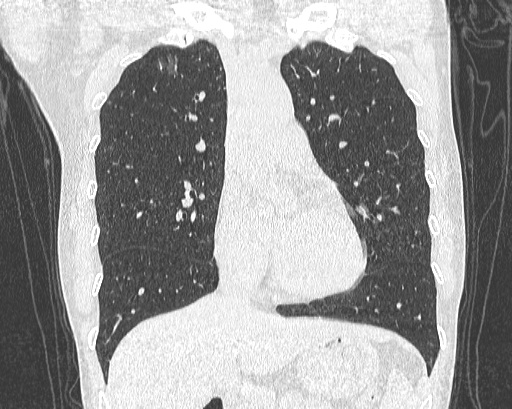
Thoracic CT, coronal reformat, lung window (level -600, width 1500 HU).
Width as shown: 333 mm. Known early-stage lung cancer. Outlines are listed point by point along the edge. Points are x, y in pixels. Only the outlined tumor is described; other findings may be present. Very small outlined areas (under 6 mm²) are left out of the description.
Findings: There is a nodule in the upper right lung, surrounded by aerated lung, measuring about 1.6 x 1.3 cm on this plane. Its edge follows 167,52 171,52 172,56 176,58 176,74 168,73 167,65 163,65 162,68 159,68 161,57 165,57.
Summary: In keeping with the known early-stage lung cancer.